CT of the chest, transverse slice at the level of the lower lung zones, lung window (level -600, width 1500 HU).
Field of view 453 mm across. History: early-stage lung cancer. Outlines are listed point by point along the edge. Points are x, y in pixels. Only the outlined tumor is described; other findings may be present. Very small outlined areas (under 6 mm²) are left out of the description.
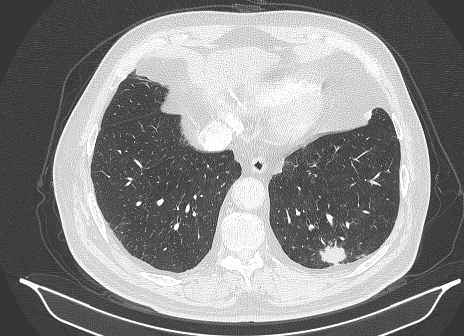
This slice shows a solid lesion in the lower left lung, posteriorly, about 2.9 x 2.3 cm. Outline: 327,241 330,241 333,244 341,245 342,246 342,249 346,253 346,257 342,262 340,263 337,263 336,262 326,263 318,255 318,252 321,249 324,249 325,248 324,247 324,244. This is the known early-stage lung cancer.